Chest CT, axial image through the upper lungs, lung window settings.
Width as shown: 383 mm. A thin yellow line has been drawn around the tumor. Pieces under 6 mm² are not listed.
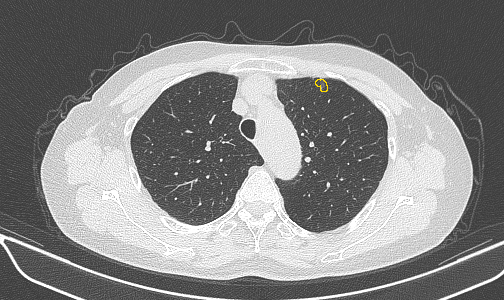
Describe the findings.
This slice shows a nodule within the upper left lung, toward the front, about 10 by 6 mm. Suspicious for primary lung cancer.